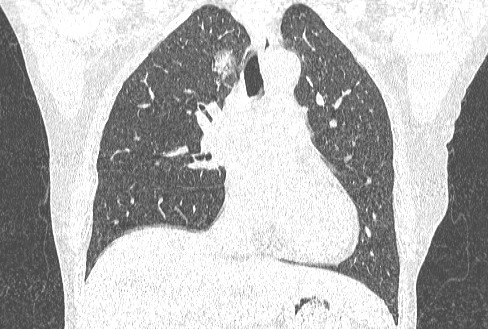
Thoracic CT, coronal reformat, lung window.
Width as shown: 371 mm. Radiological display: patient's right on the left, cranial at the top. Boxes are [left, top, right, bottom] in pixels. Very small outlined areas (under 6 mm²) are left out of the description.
FINDINGS: This plane shows a nodule within the upper right lung, about 2.5 x 1.8 cm. Its bounding box is [213, 49, 235, 81].
Impression: Suspicious for primary lung cancer.